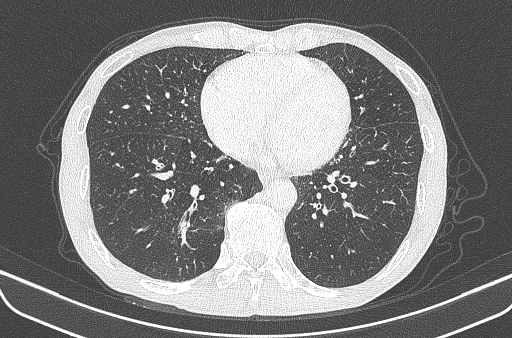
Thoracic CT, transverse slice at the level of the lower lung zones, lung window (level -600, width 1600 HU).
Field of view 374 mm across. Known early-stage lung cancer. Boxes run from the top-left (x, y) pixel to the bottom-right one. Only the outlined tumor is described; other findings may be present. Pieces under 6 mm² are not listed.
- Findings: There is a lesion within the lower right lung, with aerated lung around it, posteriorly, measuring about 13 x 10 mm on this slice. This slice lies near the lower end of the tumor.
- Position: (177, 220) to (190, 234).